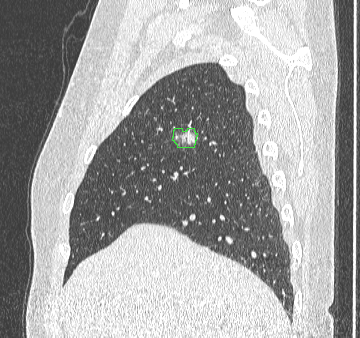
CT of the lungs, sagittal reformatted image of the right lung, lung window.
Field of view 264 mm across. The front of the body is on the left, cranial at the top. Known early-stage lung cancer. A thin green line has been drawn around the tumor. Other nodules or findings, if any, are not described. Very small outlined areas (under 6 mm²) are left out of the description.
FINDINGS: Nodule in the mid right lung, surrounded by aerated lung, about 19 by 17 mm in this plane.
Summary: This is the known early-stage lung cancer.